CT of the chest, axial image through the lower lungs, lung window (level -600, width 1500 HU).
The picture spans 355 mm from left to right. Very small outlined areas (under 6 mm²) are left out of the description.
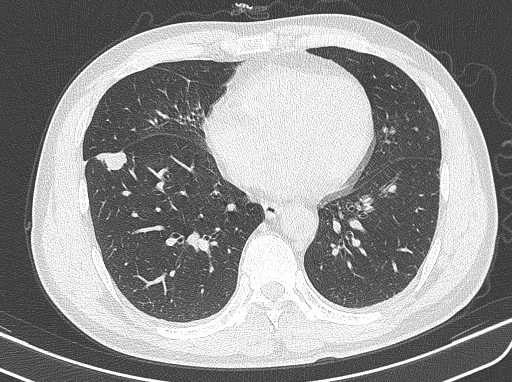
On this image: This slice shows a solid nodule in the lower right lung, surrounded by aerated lung, about 22 by 15 mm.
Summary: Suspicious for primary lung cancer.